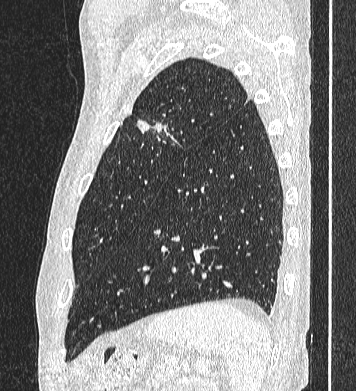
CT of the lungs, sagittal reformat of the left lung, lung window.
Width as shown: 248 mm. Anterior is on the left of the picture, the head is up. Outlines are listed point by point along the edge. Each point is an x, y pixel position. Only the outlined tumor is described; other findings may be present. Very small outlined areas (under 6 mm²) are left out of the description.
Findings: A lesion is seen in the mid left lung, surrounded by aerated lung; it measures about 2.4 x 1.3 cm here. This plane passes near the tumor's edge. Its outline runs through 139,119 140,121 146,122 149,127 152,127 155,122 159,122 163,127 165,122 167,125 167,131 162,136 159,136 154,131 150,136 143,136 139,130 134,128 134,124.